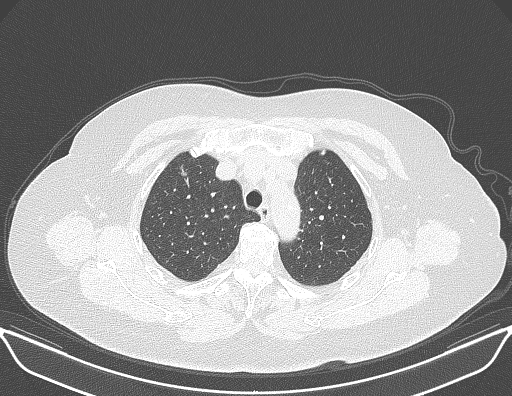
CT of the chest, transverse slice at the level of the upper lung zones, lung window.
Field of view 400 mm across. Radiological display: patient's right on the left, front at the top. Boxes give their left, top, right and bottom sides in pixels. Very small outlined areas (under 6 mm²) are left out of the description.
This slice shows a nodule within the upper right lung, with aerated lung around it, toward the front, about 13 x 8 mm. Location on the image: left=178, top=165, right=188, bottom=178. Concerning for primary lung cancer.